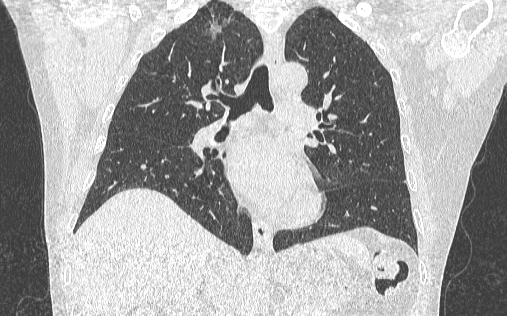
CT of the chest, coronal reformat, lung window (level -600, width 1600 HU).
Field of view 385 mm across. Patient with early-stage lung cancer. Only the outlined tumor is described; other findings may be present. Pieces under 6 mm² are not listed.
Nodule within the upper right lung, with aerated lung around it, about 20 x 13 mm in this plane. This is the known early-stage lung cancer.